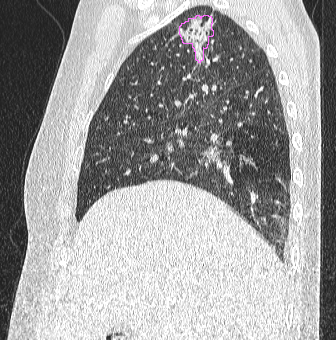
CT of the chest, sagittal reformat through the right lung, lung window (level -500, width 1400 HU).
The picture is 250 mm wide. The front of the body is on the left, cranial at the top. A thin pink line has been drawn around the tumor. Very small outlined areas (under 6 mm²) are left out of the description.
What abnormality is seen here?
This plane shows a solid mass in the upper right lung, surrounded by aerated lung, about 35 x 25 mm. Primary lung cancer should be considered.